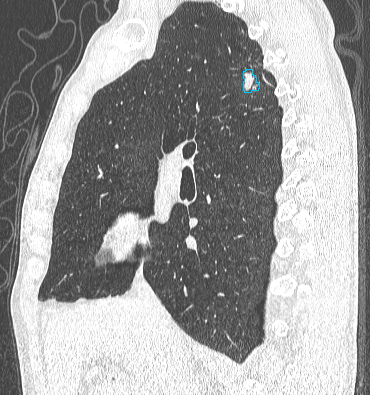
Chest CT, sagittal reconstruction through the right lung, lung window.
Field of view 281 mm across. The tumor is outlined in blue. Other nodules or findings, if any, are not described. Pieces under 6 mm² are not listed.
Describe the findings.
This plane shows a solid nodule in the upper right lung, posteriorly, about 1.7 x 1.4 cm. Suspicious for primary lung cancer.